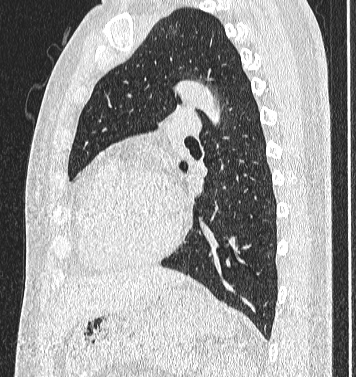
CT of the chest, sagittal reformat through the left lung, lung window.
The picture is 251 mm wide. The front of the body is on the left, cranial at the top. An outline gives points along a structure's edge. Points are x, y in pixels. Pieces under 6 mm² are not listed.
Description: A nodule is seen in the upper left lung, surrounded by aerated lung; it measures about 9 x 7 mm here. Its edge follows 169,27 175,28 176,30 175,37 171,37 168,33.
Conclusion: Suspicious for primary lung cancer.